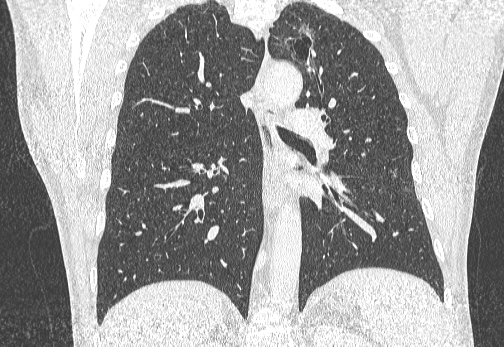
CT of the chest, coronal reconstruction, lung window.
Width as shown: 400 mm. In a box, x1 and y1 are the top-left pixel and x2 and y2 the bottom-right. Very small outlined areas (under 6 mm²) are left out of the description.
Findings: There is a mass in the upper left lung, measuring about 32 x 25 mm on this plane. Its bounding box is x1=284 y1=24 x2=316 y2=63.
Impression: Suspicious for primary lung cancer.